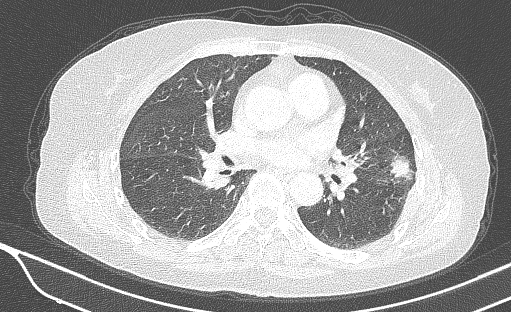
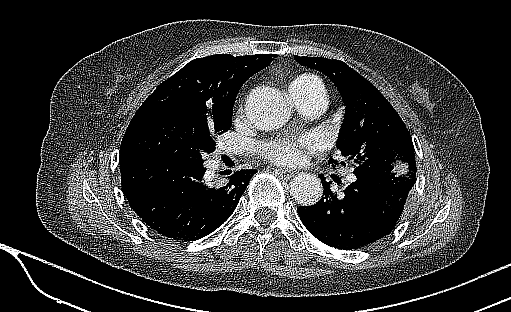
Thoracic CT, transverse slice at the level of the middle lung zones, shown in a lung window and a soft-tissue window.
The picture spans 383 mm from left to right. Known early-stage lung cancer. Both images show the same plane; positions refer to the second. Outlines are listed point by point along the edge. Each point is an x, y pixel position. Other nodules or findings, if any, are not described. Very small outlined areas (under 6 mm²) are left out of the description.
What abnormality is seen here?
This slice shows a lesion within the mid left lung, with aerated lung around it, about 24 by 18 mm. In keeping with the known early-stage lung cancer.
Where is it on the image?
Outline: 398,153 403,153 406,155 409,163 410,171 401,180 391,181 389,179 391,170 390,159 392,156.